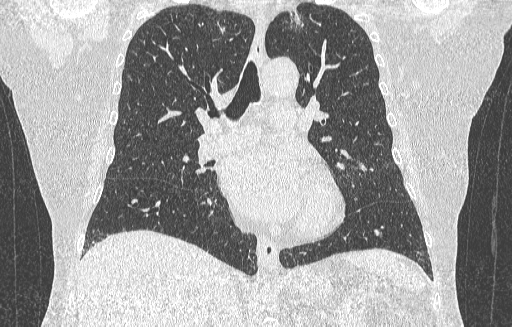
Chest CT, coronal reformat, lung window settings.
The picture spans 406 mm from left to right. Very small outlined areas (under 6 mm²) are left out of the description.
{"findings": "Lesion in the upper left lung, surrounded by aerated lung, about 27 by 18 mm in this plane.", "impression": "Concerning for primary lung cancer."}